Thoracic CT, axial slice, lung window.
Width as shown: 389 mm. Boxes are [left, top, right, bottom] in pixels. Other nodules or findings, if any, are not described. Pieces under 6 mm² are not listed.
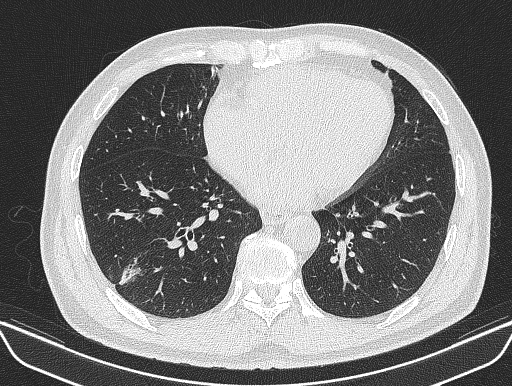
On this image: This slice shows a lesion within the lower right lung, with aerated lung around it, posteriorly, about 2.0 x 1.7 cm. This slice lies near the upper end of the tumor. Location on the image: [119, 263, 143, 286].